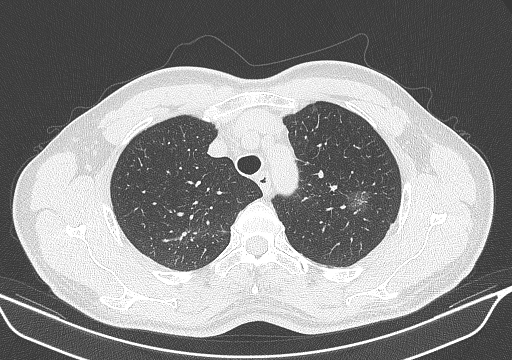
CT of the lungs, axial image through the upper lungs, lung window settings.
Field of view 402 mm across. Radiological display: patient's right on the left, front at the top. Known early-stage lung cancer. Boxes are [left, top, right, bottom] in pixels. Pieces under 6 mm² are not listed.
There is a lesion in the upper left lung, surrounded by aerated lung, measuring about 18 x 18 mm on this slice. Position: [347, 192, 366, 210]. This is the known early-stage lung cancer.